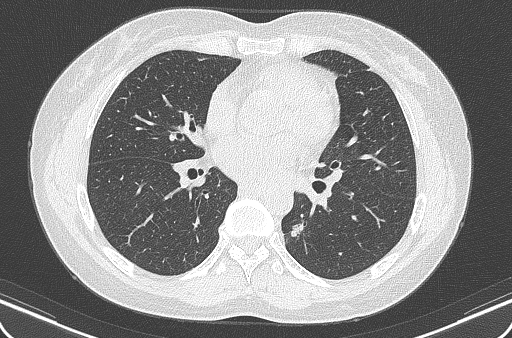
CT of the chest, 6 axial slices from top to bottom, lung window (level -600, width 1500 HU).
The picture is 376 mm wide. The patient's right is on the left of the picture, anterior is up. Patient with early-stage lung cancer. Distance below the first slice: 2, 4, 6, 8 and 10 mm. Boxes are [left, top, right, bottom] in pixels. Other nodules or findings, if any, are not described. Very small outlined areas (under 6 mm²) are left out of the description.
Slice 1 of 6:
This slice shows a solid nodule in the left lung, toward the back, about 14 by 11 mm. Location on the image: [291, 222, 305, 237].
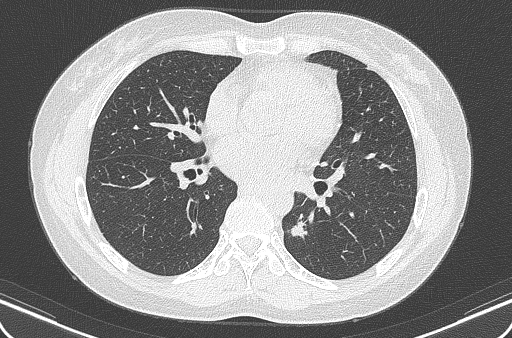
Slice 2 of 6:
At this level it is about 1.4 x 1.2 cm. Its bounding box is [291, 221, 306, 236].
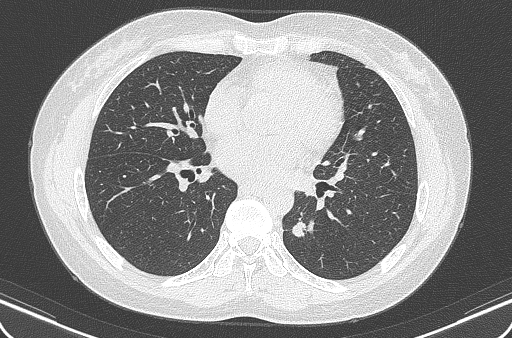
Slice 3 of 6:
At this level it is about 12 by 11 mm. Its bounding box is [292, 223, 306, 236].
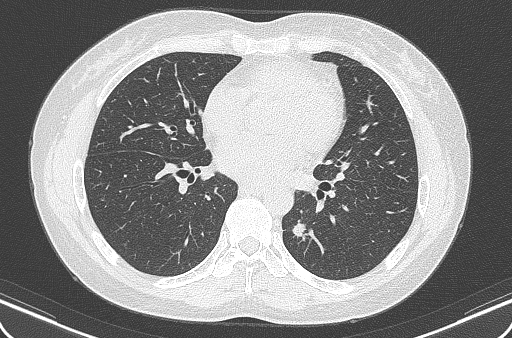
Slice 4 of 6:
At this level it is about 1.1 x 1.1 cm. Its bounding box is [293, 224, 305, 235].
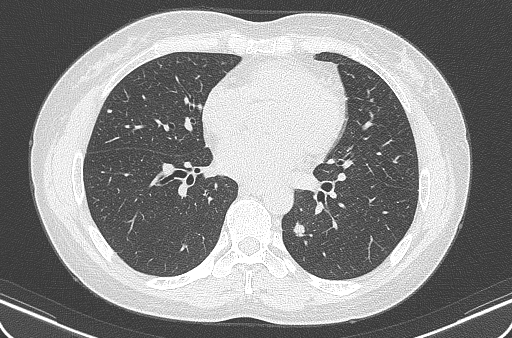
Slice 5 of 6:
It measures about 10 x 9 mm on this slice. Position: [294, 225, 306, 236].
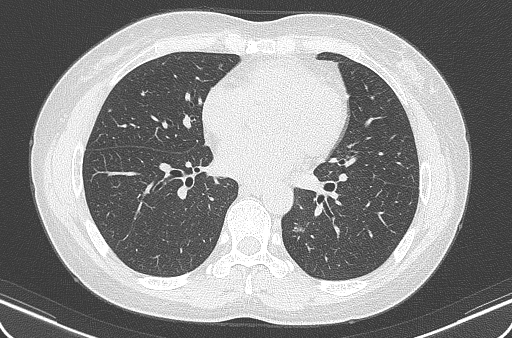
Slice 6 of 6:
The nodule measures about 9 x 7 mm here. Its bounding box is [296, 226, 303, 235].
IMPRESSION: Solid nodule measuring 14 x 12 mm on its widest slice and 12 mm from top to bottom, volume about 0.88 mL. In keeping with the known early-stage lung cancer.